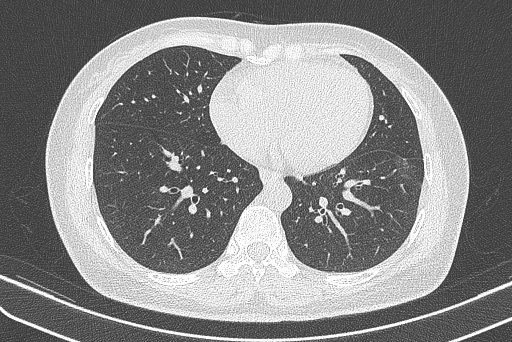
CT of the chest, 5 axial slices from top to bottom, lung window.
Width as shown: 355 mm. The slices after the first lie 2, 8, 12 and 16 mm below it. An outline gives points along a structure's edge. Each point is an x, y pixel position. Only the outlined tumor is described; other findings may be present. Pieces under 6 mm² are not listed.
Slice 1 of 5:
This slice shows a nodule within the lower left lung, with aerated lung around it, about 17 x 9 mm. This slice lies near the upper end of the tumor.
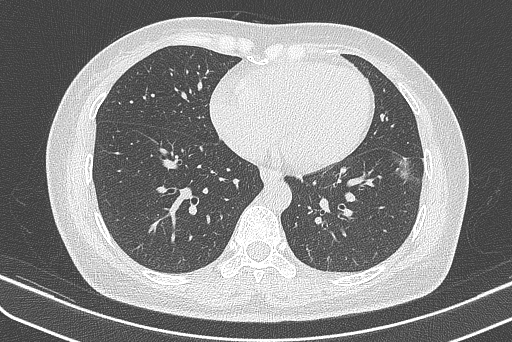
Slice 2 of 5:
It measures about 19 x 13 mm on this slice.
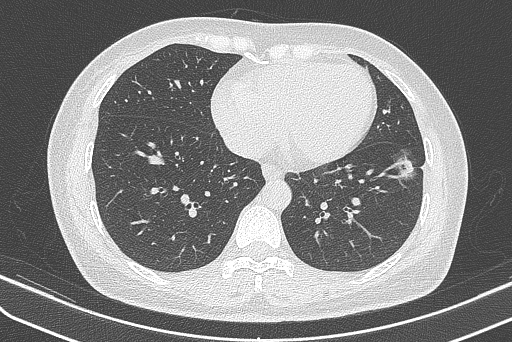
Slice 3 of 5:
At this level it is about 23 x 19 mm.
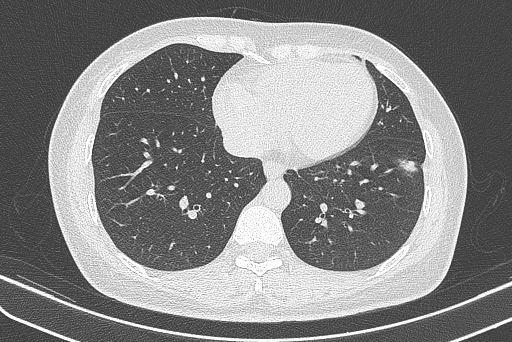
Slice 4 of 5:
It measures about 16 by 15 mm on this slice.
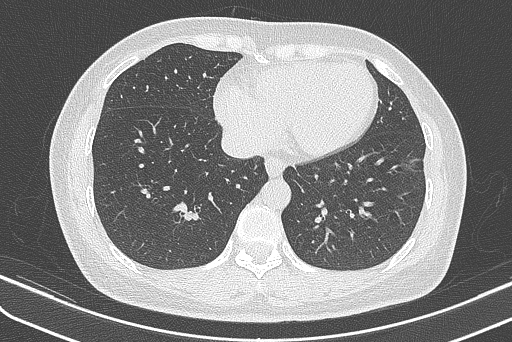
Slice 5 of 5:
The nodule measures about 9 x 8 mm here. The tumor is larger on the slices above. Outline: 409,161 411,163 409,164 412,167 416,167 416,170 413,170 412,172 407,171 405,165 408,165.
Conclusion: The nodule measures 23 x 19 mm at its widest and spans 19 mm craniocaudally. Primary lung cancer should be considered.